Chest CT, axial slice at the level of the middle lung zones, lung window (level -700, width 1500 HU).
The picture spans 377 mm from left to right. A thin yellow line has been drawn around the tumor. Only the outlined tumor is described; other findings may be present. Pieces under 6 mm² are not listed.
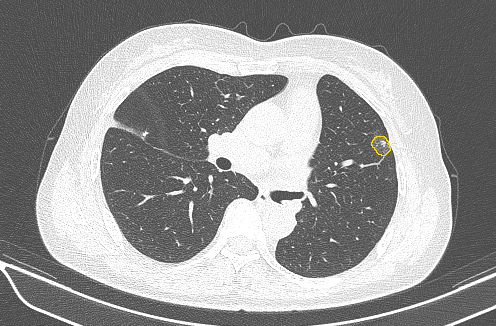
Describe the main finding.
This slice shows a nodule within the mid left lung, about 15 by 12 mm. Primary lung cancer should be considered.